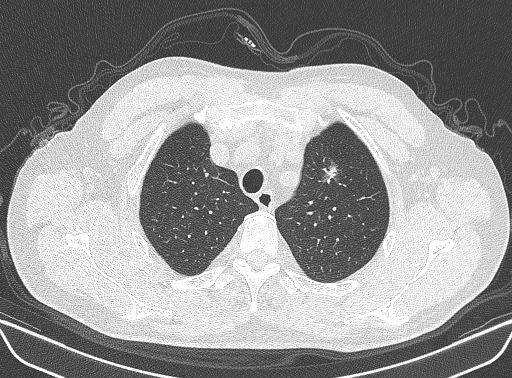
CT of the chest, axial slice through the upper lungs, lung window (level -600, width 1500 HU).
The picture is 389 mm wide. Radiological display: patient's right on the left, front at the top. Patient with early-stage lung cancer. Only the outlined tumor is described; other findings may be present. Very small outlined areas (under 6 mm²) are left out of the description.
A nodule is seen within the upper left lung, with aerated lung around it; it measures about 17 by 12 mm here. This is the known early-stage lung cancer.